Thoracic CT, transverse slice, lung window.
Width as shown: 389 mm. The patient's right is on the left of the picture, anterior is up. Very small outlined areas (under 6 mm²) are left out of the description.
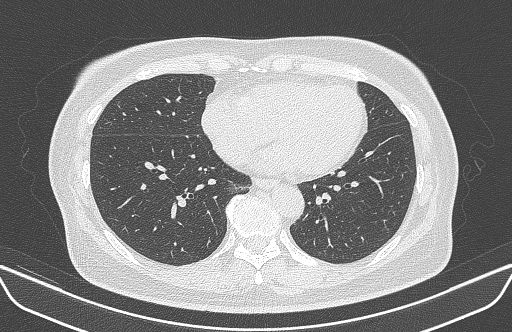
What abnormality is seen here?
A nodule is seen in the lower right lung; it measures about 18 by 9 mm here. Suspicious for primary lung cancer.